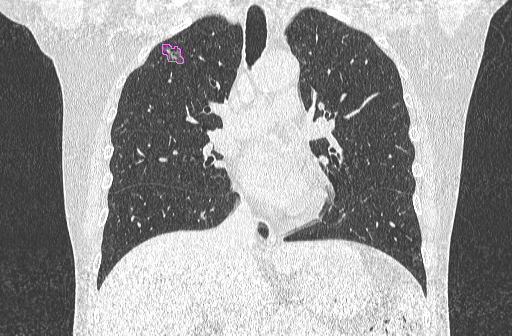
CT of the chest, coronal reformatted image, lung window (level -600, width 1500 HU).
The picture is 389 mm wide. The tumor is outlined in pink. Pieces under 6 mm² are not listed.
- Findings: This plane shows a nodule within the upper right lung, with aerated lung around it, about 20 x 12 mm.
- Impression: Primary lung cancer should be considered.